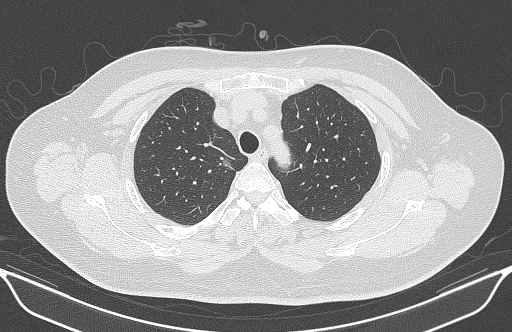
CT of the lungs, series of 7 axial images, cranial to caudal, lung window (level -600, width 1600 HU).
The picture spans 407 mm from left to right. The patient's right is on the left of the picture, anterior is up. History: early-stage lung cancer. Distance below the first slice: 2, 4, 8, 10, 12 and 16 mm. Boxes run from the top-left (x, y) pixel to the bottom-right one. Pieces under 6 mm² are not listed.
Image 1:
A nodule is seen in the upper right lung; it measures about 10 by 9 mm here. Position: (221, 157) to (232, 167).
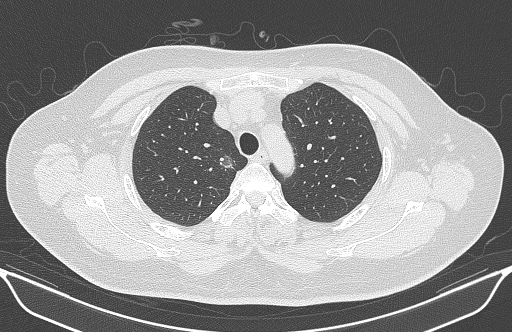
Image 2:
It measures about 12 x 10 mm on this slice. It lies within (220, 156) to (233, 168).
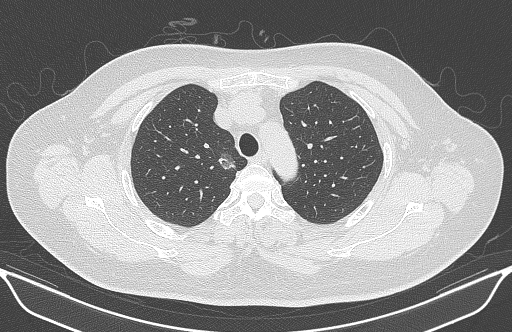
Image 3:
The nodule measures about 1.4 x 1.1 cm here. Position: (220, 153) to (234, 167).
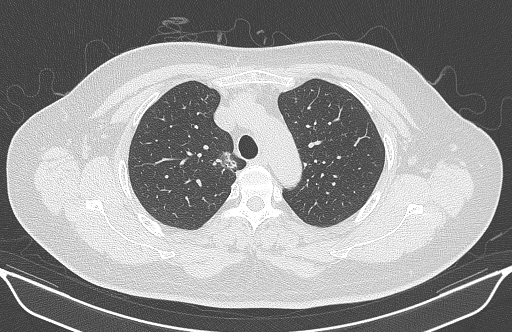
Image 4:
This slice shows a nodule within the upper right lung, about 17 x 14 mm. Position: (219, 151) to (236, 171).
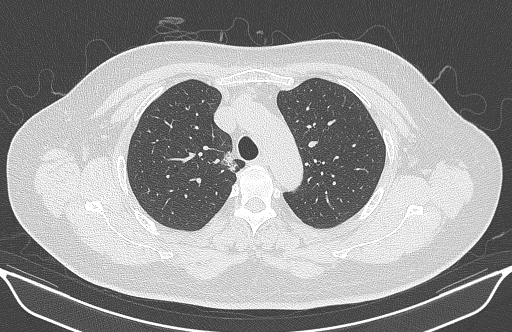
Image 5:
It measures about 17 x 14 mm on this slice. Location on the image: (220, 152) to (236, 170).
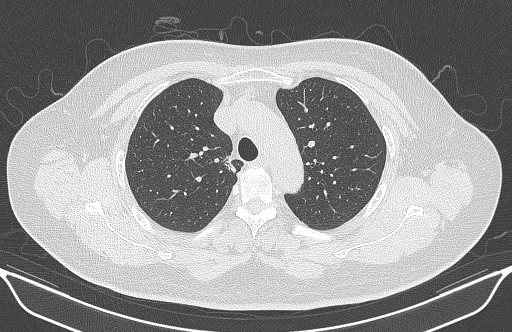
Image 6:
At this level it is about 16 by 12 mm. Position: (222, 153) to (237, 171).
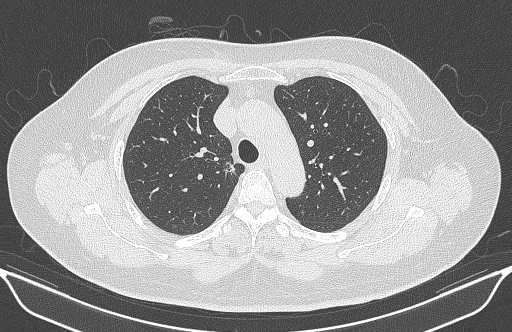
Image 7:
The nodule measures about 8 x 6 mm here. This slice lies near the lower end of the tumor. Position: (224, 159) to (231, 168).
Impression: Nodule measuring 1.7 x 1.4 cm on its widest slice and 17 mm from top to bottom, volume about 1.9 mL. This is the known early-stage lung cancer.